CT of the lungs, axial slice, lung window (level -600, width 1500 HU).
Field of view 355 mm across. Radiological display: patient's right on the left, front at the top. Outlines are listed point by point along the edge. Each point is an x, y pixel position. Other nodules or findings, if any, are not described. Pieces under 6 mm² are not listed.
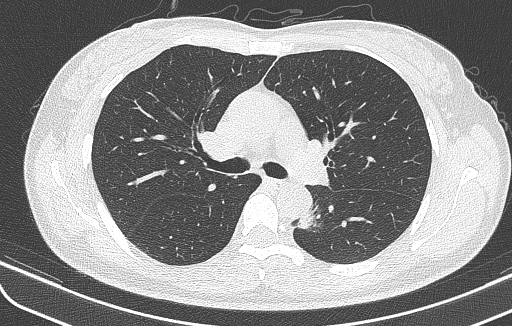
{"findings": "This slice shows a nodule within the mid left lung, posteriorly, about 18 x 14 mm.", "position": "310,214 320,216 320,228 316,231 299,229 297,225 300,222 300,218.", "impression": "Primary lung cancer should be considered."}